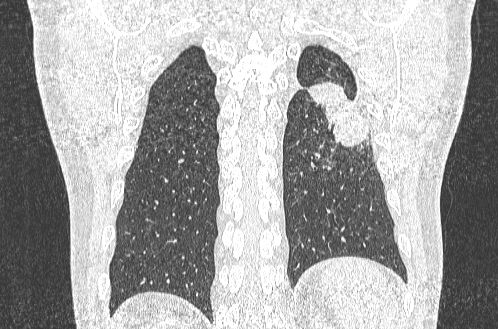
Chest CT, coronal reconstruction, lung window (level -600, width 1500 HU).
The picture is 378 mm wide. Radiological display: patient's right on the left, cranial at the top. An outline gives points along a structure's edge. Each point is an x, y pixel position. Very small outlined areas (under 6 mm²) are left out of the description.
Description: A mass is seen in the mid left lung; it measures about 59 x 40 mm here. Its outline runs through 330,78 337,80 351,103 358,105 362,109 362,114 370,120 369,135 364,141 356,142 349,152 342,148 334,135 334,126 326,120 322,108 311,96 314,87.
Summary: Suspicious for primary lung cancer.